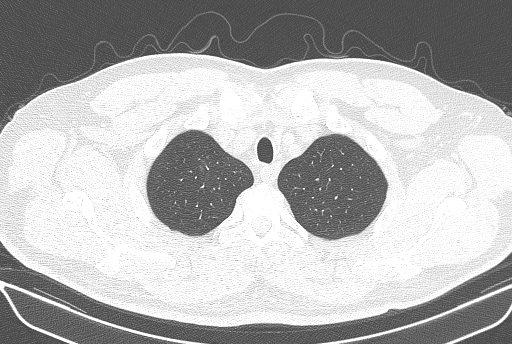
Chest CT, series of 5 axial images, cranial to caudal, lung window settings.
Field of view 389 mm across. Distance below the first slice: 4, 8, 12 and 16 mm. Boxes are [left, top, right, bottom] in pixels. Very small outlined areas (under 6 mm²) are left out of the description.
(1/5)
Nodule within the upper right lung, with aerated lung around it, about 1.4 x 1.0 cm in this plane. Location on the image: [200, 161, 214, 177].
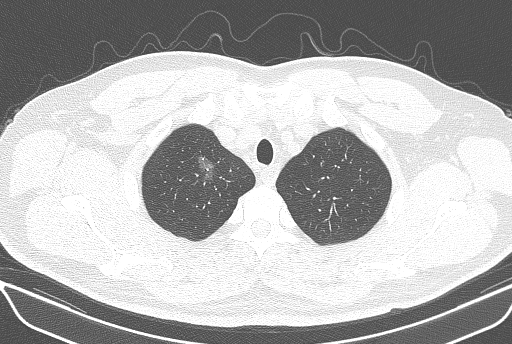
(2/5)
The nodule measures about 2.1 x 1.3 cm here. It lies within [198, 155, 216, 181].
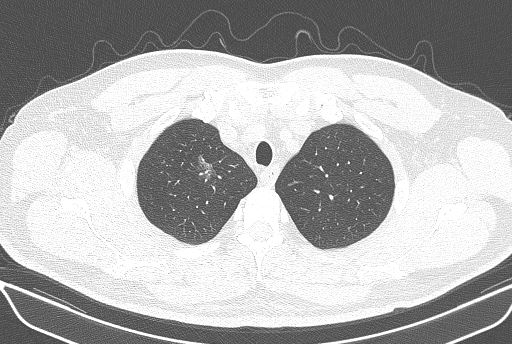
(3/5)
The nodule measures about 23 by 13 mm here. It lies within [197, 156, 216, 182].
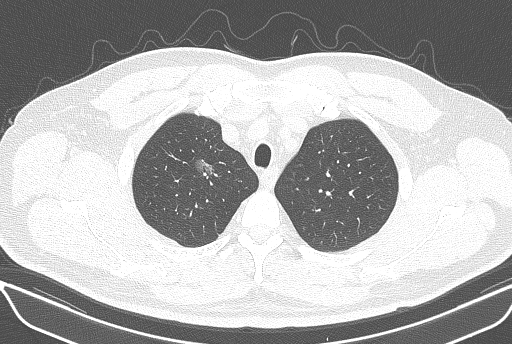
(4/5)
At this level it is about 17 x 14 mm. Its bounding box is [194, 159, 213, 179].
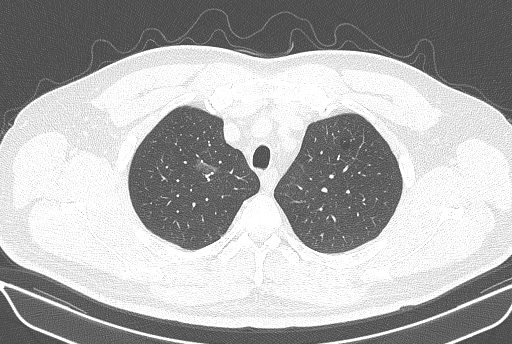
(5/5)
The nodule measures about 1.8 x 1.4 cm here. Its bounding box is [198, 161, 219, 178].
IMPRESSION: Nodule measuring 2.3 x 1.3 cm on its widest slice and 23 mm from top to bottom, volume about 3 mL. Primary lung cancer should be considered.